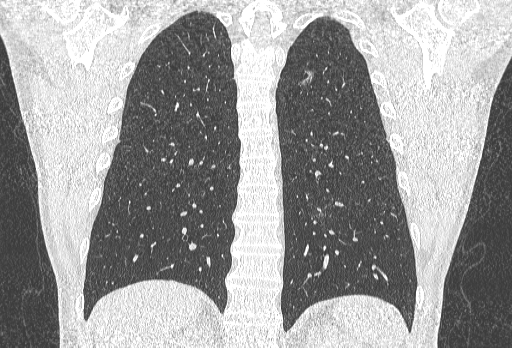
Thoracic CT, coronal reformat, lung window settings.
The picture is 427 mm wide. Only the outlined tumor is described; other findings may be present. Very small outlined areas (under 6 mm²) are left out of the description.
- Findings: This plane shows a nodule within the upper left lung, with aerated lung around it, about 1.6 x 1.2 cm.
- Impression: Concerning for primary lung cancer.